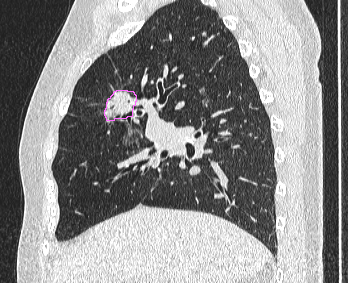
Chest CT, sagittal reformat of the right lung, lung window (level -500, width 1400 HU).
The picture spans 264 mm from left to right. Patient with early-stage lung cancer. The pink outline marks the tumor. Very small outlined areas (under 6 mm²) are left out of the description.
{"findings": "There is a solid nodule in the mid right lung, surrounded by aerated lung, toward the front, measuring about 29 x 22 mm on this plane.", "impression": "This is the known early-stage lung cancer."}